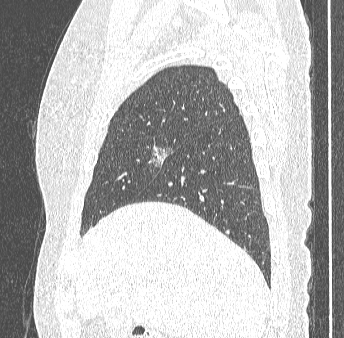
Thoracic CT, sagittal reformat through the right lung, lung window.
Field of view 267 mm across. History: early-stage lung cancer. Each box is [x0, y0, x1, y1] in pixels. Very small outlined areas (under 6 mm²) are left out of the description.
- Findings: This plane shows a nodule within the mid right lung, with aerated lung around it, about 21 x 15 mm.
- Position: Its bounding box is [151, 144, 171, 168].
- Impression: This is the known early-stage lung cancer.